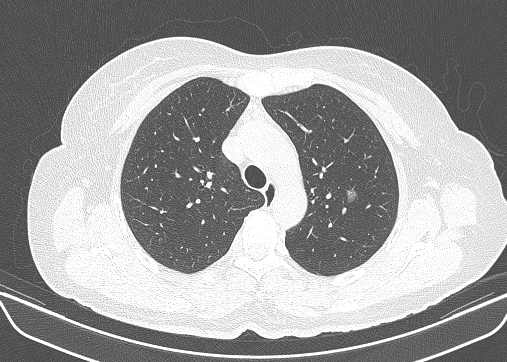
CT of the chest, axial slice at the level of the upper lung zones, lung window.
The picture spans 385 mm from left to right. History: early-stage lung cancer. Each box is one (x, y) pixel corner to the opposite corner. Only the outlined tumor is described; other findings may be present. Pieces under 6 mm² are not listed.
Nodule within the upper left lung, with aerated lung around it, about 1.4 x 1.0 cm in this plane. It lies within (345, 187) to (358, 203). This is the known early-stage lung cancer.